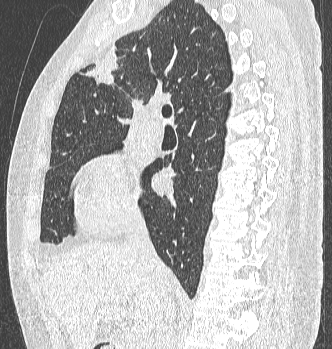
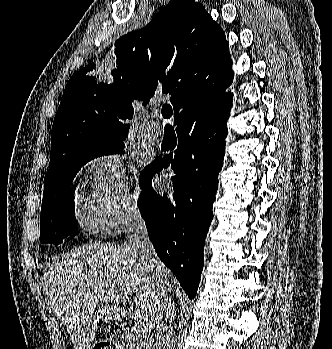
CT of the chest, sagittal reformat through the right lung, lung window, then mediastinal window.
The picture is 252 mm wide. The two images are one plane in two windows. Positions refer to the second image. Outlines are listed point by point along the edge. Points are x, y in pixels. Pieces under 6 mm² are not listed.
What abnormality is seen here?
This plane shows a solid nodule within the upper right lung, anteriorly, about 33 by 28 mm. Suspicious for primary lung cancer.
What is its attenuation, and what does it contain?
It has a median attenuation of about 15 HU.
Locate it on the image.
Its outline runs through 105,46 113,47 119,62 117,69 113,71 119,83 118,87 115,85 109,87 100,85 86,75 89,68 94,67 100,59 99,51 104,49.